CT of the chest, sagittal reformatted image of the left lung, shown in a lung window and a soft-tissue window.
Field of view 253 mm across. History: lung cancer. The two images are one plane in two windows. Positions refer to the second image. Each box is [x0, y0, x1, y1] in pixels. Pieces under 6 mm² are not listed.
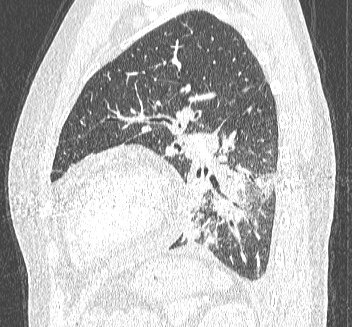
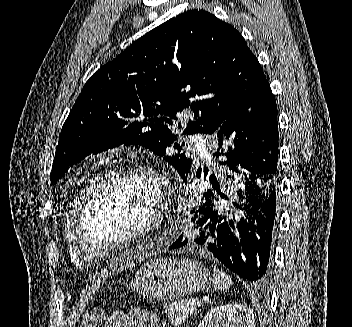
Findings: A solid mass is seen in the lower left lung, posteriorly; it measures about 39 by 26 mm here. Only the margin of the tumor lies in this plane. It has a median density of about 55 HU. Location on the image: [214, 170, 248, 215].